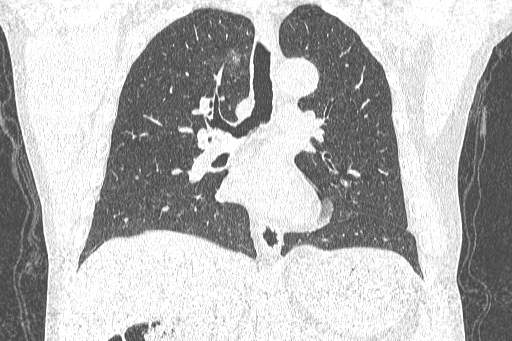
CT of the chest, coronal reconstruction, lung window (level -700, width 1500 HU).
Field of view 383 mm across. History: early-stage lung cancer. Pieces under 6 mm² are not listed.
FINDINGS: Pure ground-glass nodule in the upper right lung, about 2.6 x 2.0 cm in this plane.
Conclusion: This is the known early-stage lung cancer.